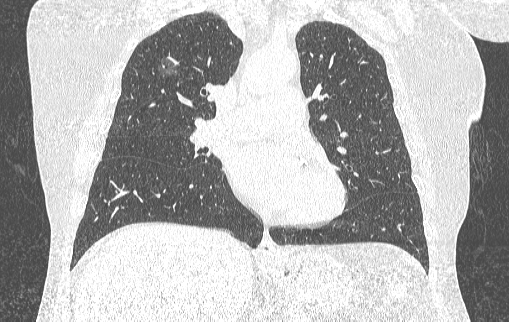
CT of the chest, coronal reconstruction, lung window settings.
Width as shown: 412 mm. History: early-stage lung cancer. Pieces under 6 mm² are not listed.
On this image: Ground-glass nodule within the upper right lung, with aerated lung around it, about 2.3 x 2.1 cm in this plane.
Summary: In keeping with the known early-stage lung cancer.